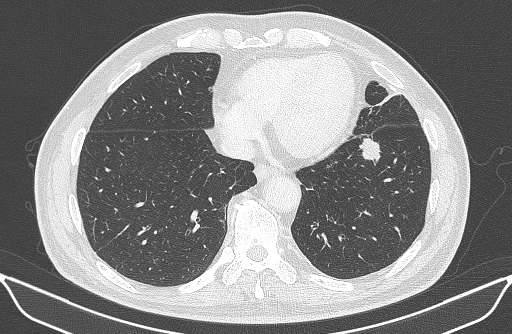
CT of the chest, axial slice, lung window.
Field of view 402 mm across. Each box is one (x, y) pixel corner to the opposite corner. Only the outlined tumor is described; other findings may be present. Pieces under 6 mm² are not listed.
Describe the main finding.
Solid nodule in the lower left lung, surrounded by aerated lung, about 20 by 16 mm in this plane. Primary lung cancer should be considered.
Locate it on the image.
It lies within (359, 138) to (380, 161).